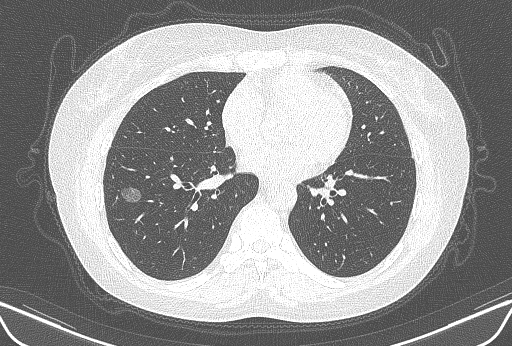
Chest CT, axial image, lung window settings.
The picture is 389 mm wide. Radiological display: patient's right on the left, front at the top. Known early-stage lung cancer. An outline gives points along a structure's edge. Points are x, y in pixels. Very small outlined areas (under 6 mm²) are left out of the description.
Description: A nodule is seen in the right lung, surrounded by aerated lung; it measures about 1.6 x 1.3 cm here. Its edge follows 125,187 129,188 138,187 140,189 141,196 137,201 128,201 121,195 121,191.
Conclusion: In keeping with the known early-stage lung cancer.